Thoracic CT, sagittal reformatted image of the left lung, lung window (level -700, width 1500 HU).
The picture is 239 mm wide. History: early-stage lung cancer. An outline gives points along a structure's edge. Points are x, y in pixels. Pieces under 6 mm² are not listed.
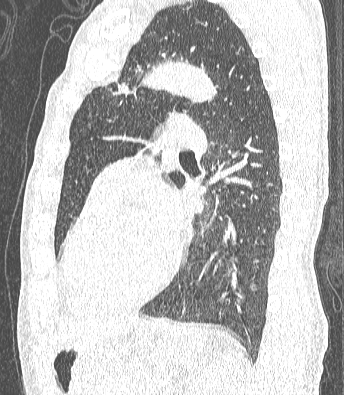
Findings: A nodule is seen within the upper left lung, with aerated lung around it, toward the front; it measures about 1.3 x 1.1 cm here. This plane passes near the tumor's edge. Outline: 129,82 132,82 134,85 134,93 121,93 119,90 119,84 123,84 125,87.